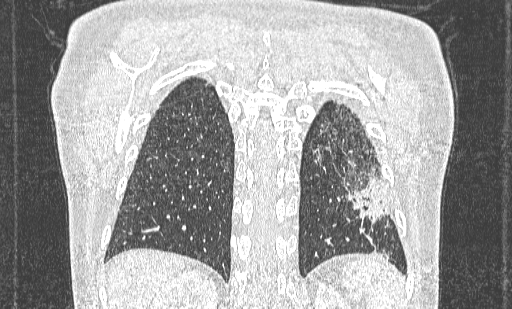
Chest CT, coronal reformat, lung window.
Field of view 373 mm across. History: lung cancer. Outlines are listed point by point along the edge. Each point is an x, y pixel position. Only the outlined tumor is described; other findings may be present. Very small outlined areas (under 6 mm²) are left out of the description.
{"findings": "Mass within the lower left lung, about 41 x 33 mm in this plane.", "position": "Its outline runs through (368, 180) (373, 181) (374, 183) (379, 180) (383, 181) (388, 189) (393, 206) (389, 212) (381, 212) (377, 216) (375, 223) (370, 224) (367, 230) (361, 231) (359, 228) (360, 224) (357, 217) (357, 211) (354, 208) (354, 202) (351, 198) (351, 192) (356, 191) (365, 181).", "impression": "In keeping with the known lung cancer."}